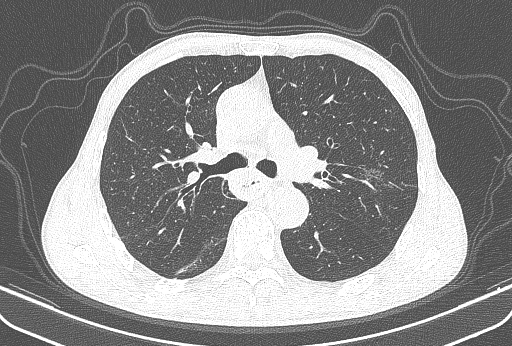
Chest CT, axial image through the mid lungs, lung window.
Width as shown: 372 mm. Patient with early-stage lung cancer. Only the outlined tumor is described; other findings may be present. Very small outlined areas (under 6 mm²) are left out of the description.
There is a nodule in the mid left lung, surrounded by aerated lung, measuring about 26 by 22 mm on this slice. In keeping with the known early-stage lung cancer.